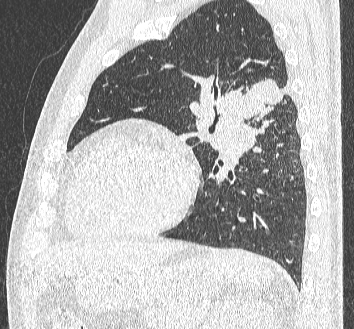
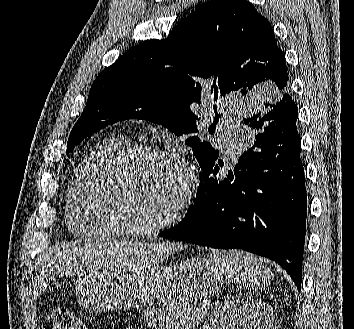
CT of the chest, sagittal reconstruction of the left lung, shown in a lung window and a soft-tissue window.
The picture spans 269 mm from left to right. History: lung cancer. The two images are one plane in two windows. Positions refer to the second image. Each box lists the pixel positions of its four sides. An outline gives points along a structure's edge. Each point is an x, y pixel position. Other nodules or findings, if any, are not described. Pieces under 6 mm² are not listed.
{"findings": "The outlined tumor is cut in two separate parts on this plane. The tumor lies in the left lung, toward the back. Part 1 measures about 65 by 40 mm. Part 2 measures about 6 x 6 mm.", "appearance": "The largest has a median density of about 10 HU.", "position": "Part 1. Position: left=205, top=78, right=281, bottom=149. Part 2. Its edge follows (203, 130) (208, 130) (208, 135) (203, 135).", "impression": "This is the known lung cancer."}